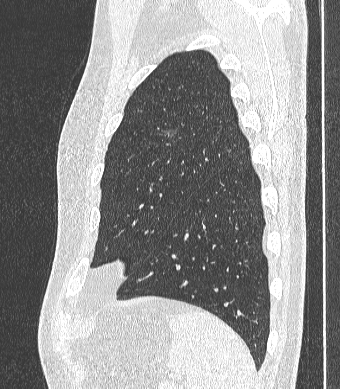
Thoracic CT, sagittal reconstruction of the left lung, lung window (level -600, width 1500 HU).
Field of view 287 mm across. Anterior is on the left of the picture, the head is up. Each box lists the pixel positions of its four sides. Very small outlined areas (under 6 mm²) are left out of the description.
Description: A nodule is seen in the left lung, surrounded by aerated lung; it measures about 12 x 10 mm here. Position: left=165, top=128, right=177, bottom=139.
Summary: Concerning for primary lung cancer.